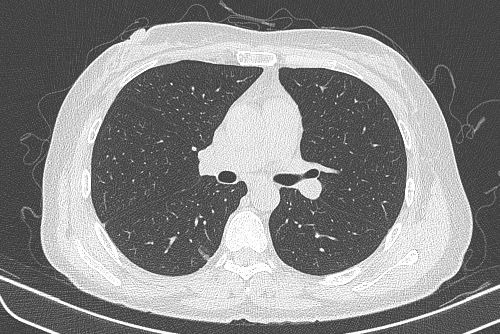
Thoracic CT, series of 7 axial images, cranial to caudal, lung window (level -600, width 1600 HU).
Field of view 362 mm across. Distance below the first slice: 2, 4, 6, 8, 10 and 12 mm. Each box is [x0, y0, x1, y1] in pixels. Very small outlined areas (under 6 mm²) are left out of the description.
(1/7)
This slice shows a nodule within the mid right lung, toward the back, about 12 by 9 mm. Location on the image: [197, 245, 209, 259].
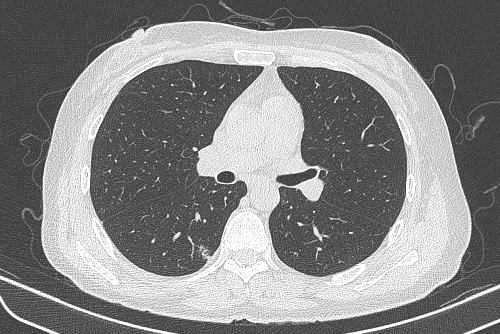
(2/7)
It measures about 13 by 10 mm on this slice. It lies within [195, 245, 211, 259].
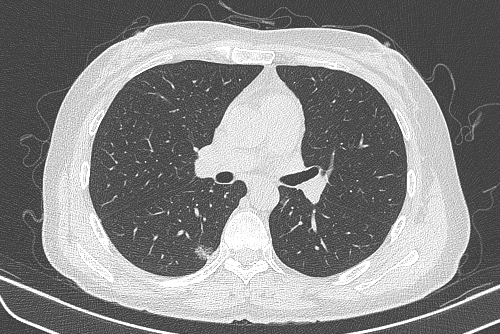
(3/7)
At this level it is about 15 x 11 mm.
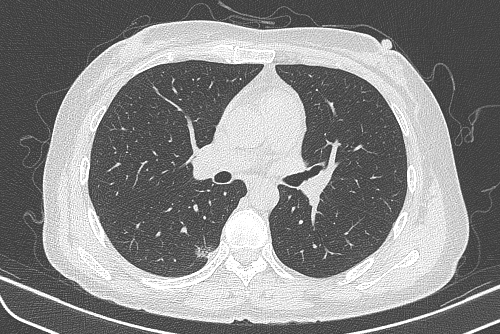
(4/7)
It measures about 1.4 x 1.2 cm on this slice. It lies within [195, 245, 213, 259].
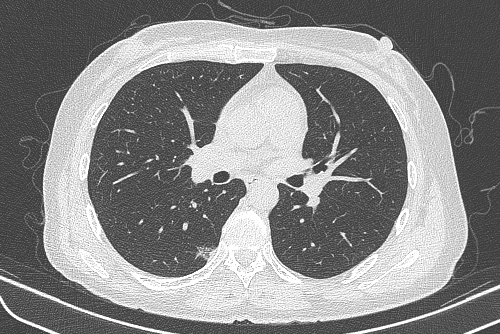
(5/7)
The nodule measures about 13 by 12 mm here. Location on the image: [196, 245, 211, 258].
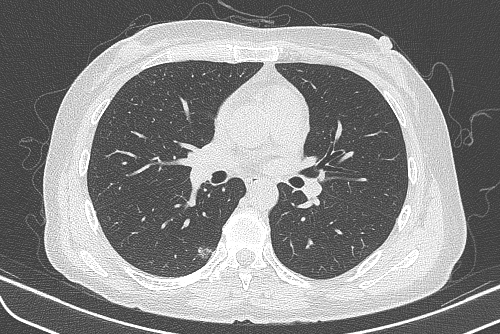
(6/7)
It measures about 1.2 x 1.0 cm on this slice. Location on the image: [196, 247, 211, 259].
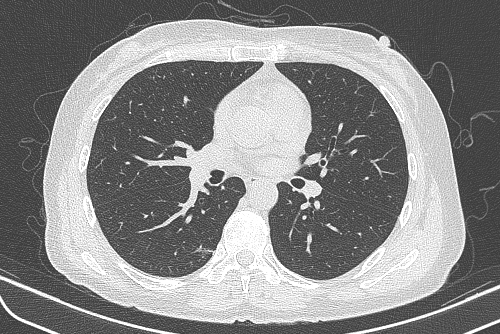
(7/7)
It measures about 11 by 8 mm on this slice. Its bounding box is [197, 247, 209, 257].
Conclusion: Nodule measuring 1.5 x 1.1 cm on its widest slice and 17 mm from top to bottom, volume about 1.3 mL. Primary lung cancer should be considered.